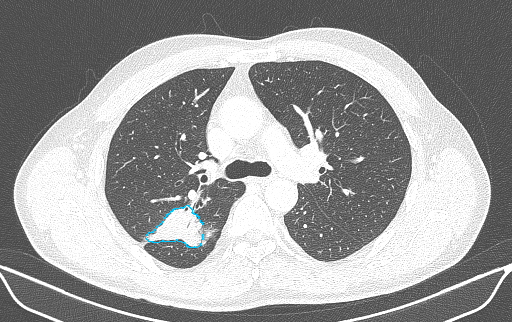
Thoracic CT, axial slice, lung window.
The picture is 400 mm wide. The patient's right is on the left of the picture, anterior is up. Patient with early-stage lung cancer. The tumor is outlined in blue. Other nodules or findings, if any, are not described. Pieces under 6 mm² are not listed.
Description: Solid mass within the right lung, with aerated lung around it, toward the back, about 46 x 33 mm in this plane.
IMPRESSION: This is the known early-stage lung cancer.